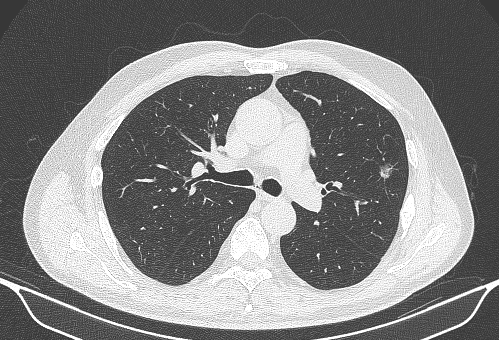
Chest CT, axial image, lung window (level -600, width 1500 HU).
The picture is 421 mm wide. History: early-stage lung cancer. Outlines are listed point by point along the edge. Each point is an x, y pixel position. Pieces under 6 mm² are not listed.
FINDINGS: A nodule is seen in the left lung, surrounded by aerated lung; it measures about 14 x 13 mm here. Its outline runs through (382, 164) (385, 165) (389, 164) (391, 166) (392, 172) (390, 177) (388, 178) (381, 177) (379, 172) (380, 166).
Conclusion: In keeping with the known early-stage lung cancer.